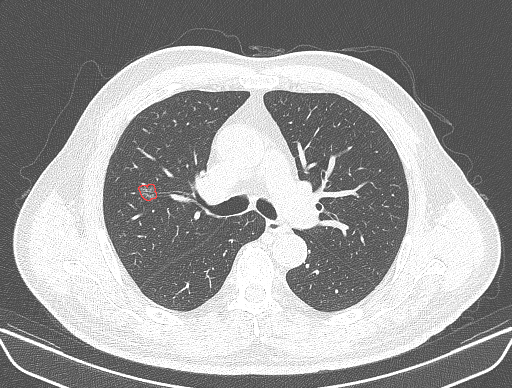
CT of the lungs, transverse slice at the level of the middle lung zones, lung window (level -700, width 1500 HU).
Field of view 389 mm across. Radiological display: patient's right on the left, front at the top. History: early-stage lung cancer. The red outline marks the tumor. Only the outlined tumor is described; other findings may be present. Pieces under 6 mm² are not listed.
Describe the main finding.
Ground-glass nodule in the mid right lung, surrounded by aerated lung, about 14 by 12 mm in this plane. This is the known early-stage lung cancer.